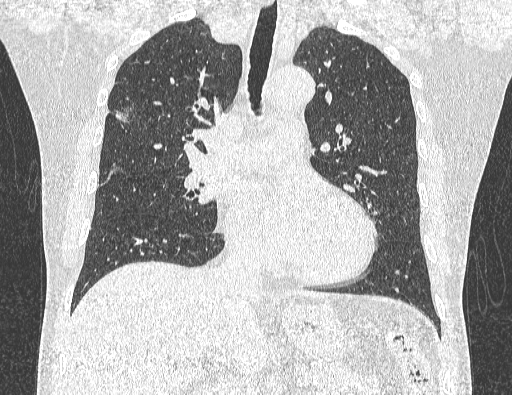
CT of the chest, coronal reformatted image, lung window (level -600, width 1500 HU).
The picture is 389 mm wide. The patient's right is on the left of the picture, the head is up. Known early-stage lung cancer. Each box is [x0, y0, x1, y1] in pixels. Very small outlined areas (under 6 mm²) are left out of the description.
FINDINGS: A lesion is seen within the right lung, with aerated lung around it; it measures about 16 by 10 mm here. Only the margin of the tumor lies in this plane. Its bounding box is [115, 107, 132, 120].